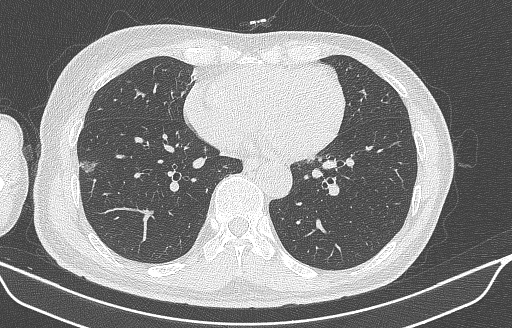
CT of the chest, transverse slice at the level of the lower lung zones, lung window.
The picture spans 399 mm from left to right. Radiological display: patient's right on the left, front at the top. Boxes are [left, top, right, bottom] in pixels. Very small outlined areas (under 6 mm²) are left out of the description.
A nodule is seen in the lower right lung; it measures about 1.4 x 1.1 cm here. It lies within [79, 161, 95, 173]. Concerning for primary lung cancer.